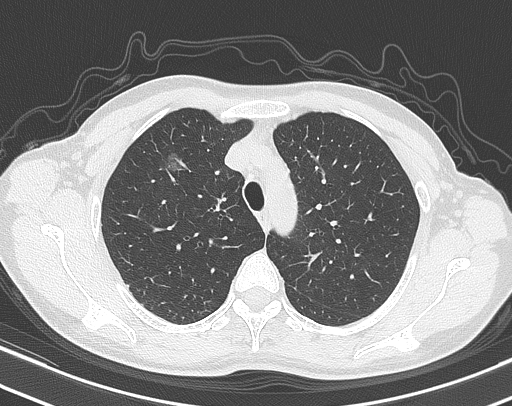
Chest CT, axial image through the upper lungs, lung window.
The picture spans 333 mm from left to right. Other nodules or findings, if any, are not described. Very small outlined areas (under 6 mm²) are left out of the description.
There is a nodule within the upper right lung, with aerated lung around it, anteriorly, measuring about 17 x 15 mm on this slice. Concerning for primary lung cancer.